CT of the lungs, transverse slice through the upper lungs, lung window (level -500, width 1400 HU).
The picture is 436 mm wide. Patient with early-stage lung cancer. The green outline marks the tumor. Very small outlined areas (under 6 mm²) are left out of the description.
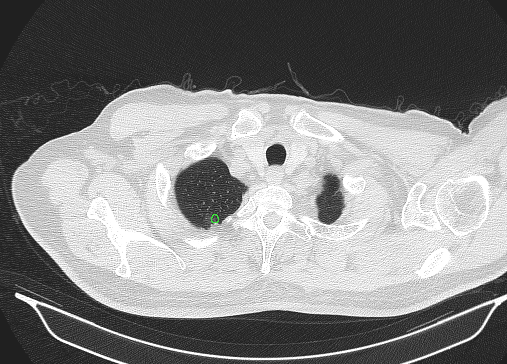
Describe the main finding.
Nodule within the upper right lung, with aerated lung around it, about 6 by 6 mm in this plane. This slice lies near the upper end of the tumor.